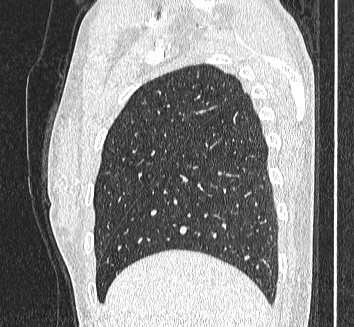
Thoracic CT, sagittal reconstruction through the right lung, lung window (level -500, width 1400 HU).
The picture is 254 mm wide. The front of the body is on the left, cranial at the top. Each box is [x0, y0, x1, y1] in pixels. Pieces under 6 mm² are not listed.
FINDINGS: Nodule within the mid right lung, with aerated lung around it, about 12 by 7 mm in this plane. This plane passes near the tumor's edge. Location on the image: [188, 110, 198, 123].